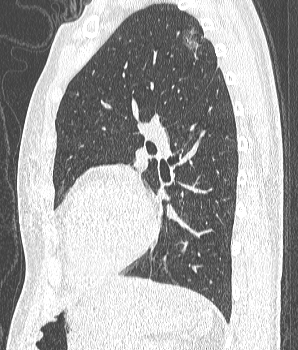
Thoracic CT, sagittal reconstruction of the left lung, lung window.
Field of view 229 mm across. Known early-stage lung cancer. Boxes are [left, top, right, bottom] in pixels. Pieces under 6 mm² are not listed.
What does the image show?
A nodule is seen in the upper left lung, surrounded by aerated lung; it measures about 20 by 18 mm here. In keeping with the known early-stage lung cancer.
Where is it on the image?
It lies within [180, 27, 202, 51].